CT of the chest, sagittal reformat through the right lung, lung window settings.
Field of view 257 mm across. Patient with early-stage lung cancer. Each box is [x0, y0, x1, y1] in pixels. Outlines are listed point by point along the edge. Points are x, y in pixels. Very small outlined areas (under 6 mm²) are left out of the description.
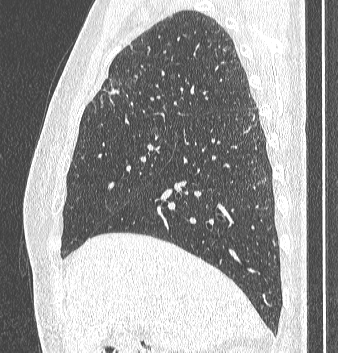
{"findings": "Two separate areas of tumor are outlined on this plane. The tumor lies in the upper right lung, surrounded by aerated lung, toward the front. Part 1 measures about 9 by 6 mm. Part 2 measures about 10 by 4 mm. This plane passes near the tumor's edge.", "position": "Part 1. It lies within [110, 88, 119, 95]. Part 2. Its outline runs through 126,70 129,70 129,74 131,75 131,81 129,81 129,74 126,73."}